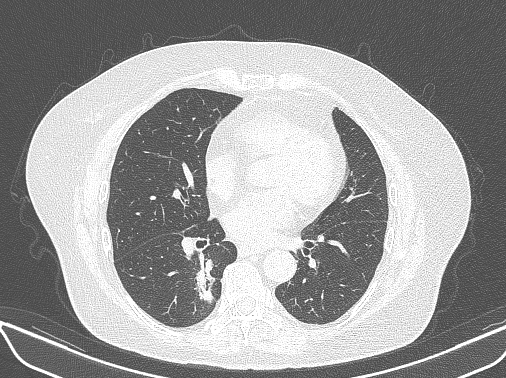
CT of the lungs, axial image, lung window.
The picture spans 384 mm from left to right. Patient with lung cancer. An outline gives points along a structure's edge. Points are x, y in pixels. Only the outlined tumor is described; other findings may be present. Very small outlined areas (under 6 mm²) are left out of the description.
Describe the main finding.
Solid mass in the mid right lung, posteriorly, about 3.4 x 1.7 cm in this plane. This is the known lung cancer.
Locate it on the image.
Its outline runs through (209, 260) (217, 264) (217, 266) (212, 269) (214, 284) (212, 287) (212, 303) (206, 303) (204, 299) (202, 300) (197, 298) (195, 296) (196, 293) (193, 290) (193, 288) (197, 285) (195, 283) (197, 279) (195, 274) (201, 267) (200, 264) (202, 262) (206, 263).